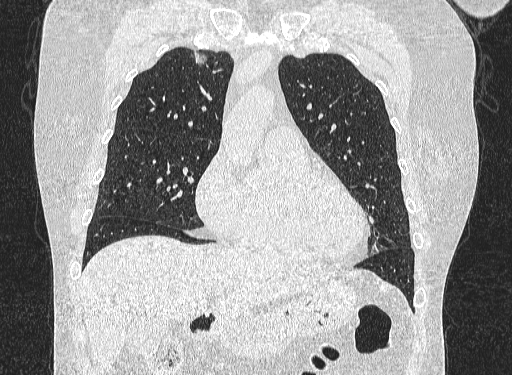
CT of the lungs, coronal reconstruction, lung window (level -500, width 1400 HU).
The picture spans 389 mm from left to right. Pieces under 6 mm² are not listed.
FINDINGS: A nodule is seen in the upper right lung; it measures about 1.5 x 1.3 cm here.
Impression: Primary lung cancer should be considered.